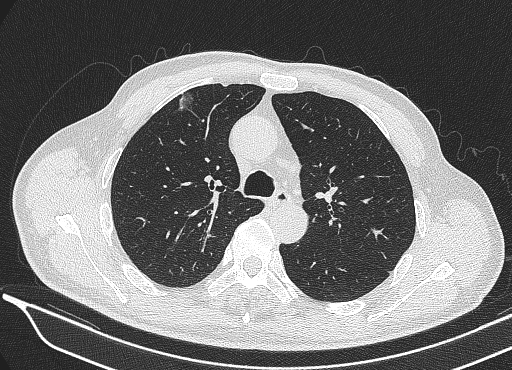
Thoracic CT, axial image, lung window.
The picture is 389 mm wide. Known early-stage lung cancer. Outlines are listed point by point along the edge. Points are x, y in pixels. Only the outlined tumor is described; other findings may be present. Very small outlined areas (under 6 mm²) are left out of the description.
On this image: There is a ground-glass nodule within the right lung, toward the front, measuring about 16 by 12 mm on this slice. Its edge follows 183,94 190,94 192,102 189,109 178,110 176,108 178,104 178,99.
Impression: This is the known early-stage lung cancer.